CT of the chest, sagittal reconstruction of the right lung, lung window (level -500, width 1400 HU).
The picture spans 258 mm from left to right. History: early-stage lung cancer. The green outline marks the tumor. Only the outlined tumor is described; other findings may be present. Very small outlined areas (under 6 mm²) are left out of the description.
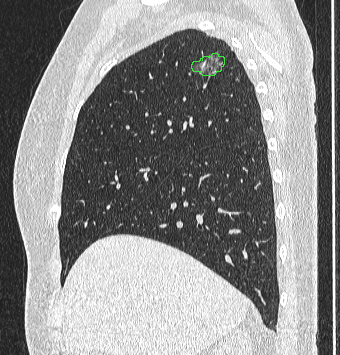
There is a nodule in the upper right lung, surrounded by aerated lung, posteriorly, measuring about 25 x 15 mm on this plane. This is the known early-stage lung cancer.